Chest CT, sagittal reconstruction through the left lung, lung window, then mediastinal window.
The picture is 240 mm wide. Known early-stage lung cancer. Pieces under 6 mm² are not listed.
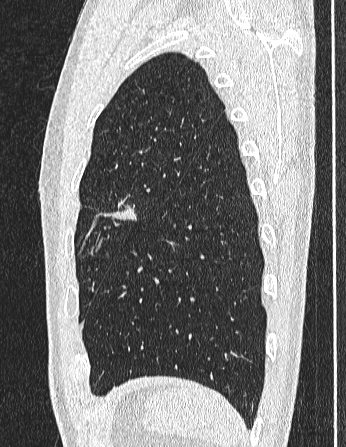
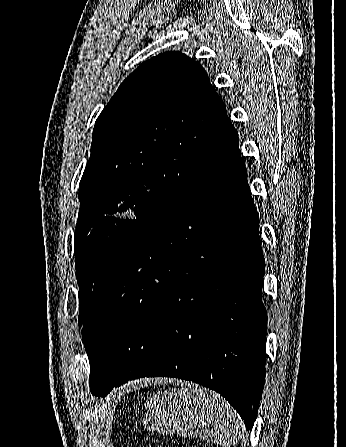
Description: This plane shows a lesion in the mid left lung, surrounded by aerated lung, about 21 x 9 mm. Only the margin of the tumor lies in this plane.